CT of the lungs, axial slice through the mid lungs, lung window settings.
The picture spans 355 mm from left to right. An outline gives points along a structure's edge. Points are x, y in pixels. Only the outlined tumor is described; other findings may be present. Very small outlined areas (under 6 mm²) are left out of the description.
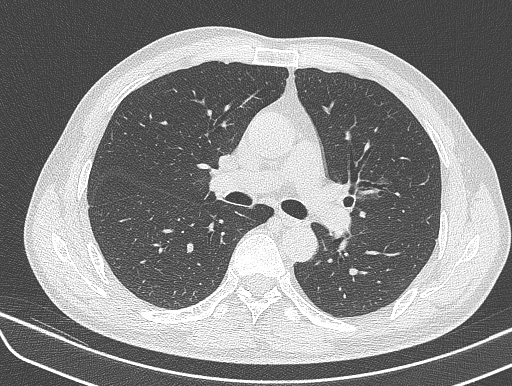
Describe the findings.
This slice shows a pure ground-glass nodule in the mid left lung, surrounded by aerated lung, about 22 x 14 mm. Concerning for primary lung cancer.
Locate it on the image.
Its edge follows 380,176 386,179 386,190 383,193 383,195 379,200 364,199 361,196 362,191 365,191 366,189 375,189 376,183 378,182 378,178.